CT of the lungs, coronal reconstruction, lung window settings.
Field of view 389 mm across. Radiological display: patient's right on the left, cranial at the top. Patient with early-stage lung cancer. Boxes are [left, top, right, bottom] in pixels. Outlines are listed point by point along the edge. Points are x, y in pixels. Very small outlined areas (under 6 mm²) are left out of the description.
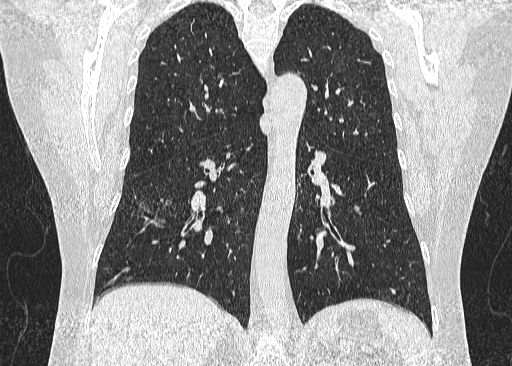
Description: The outlined tumor is cut in two separate parts on this plane. The tumor lies within the right lung, with aerated lung around it. Part 1 measures about 6 by 5 mm. Part 2 measures about 5 x 4 mm. This plane passes near the tumor's edge. Part 1. Position: [144, 205, 149, 211]. Part 2. Its edge follows 139,212 143,212 143,215 139,215.